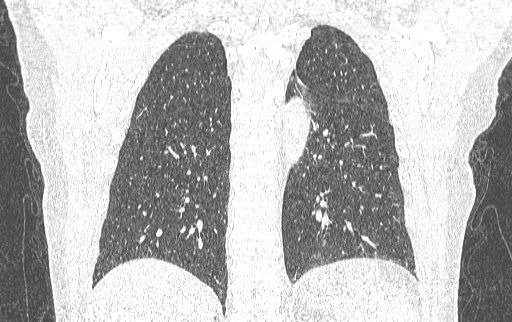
Chest CT, coronal reformatted image, lung window settings.
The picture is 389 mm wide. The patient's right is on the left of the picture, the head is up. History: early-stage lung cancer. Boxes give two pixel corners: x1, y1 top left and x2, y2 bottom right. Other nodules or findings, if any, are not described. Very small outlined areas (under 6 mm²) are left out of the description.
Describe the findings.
A nodule is seen within the left lung, with aerated lung around it; it measures about 9 x 7 mm here. This plane passes near the tumor's edge.
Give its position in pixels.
Location on the image: x1=354 y1=86 x2=363 y2=92.